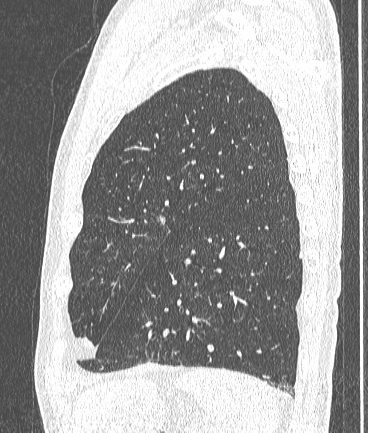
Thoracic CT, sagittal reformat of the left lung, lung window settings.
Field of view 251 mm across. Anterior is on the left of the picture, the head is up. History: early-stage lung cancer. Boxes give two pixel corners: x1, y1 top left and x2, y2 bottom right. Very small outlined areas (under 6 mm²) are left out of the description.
- Findings: There is a nodule in the mid left lung, surrounded by aerated lung, measuring about 10 x 7 mm on this plane.
- Position: x1=156 y1=214 x2=166 y2=226.
- Impression: In keeping with the known early-stage lung cancer.